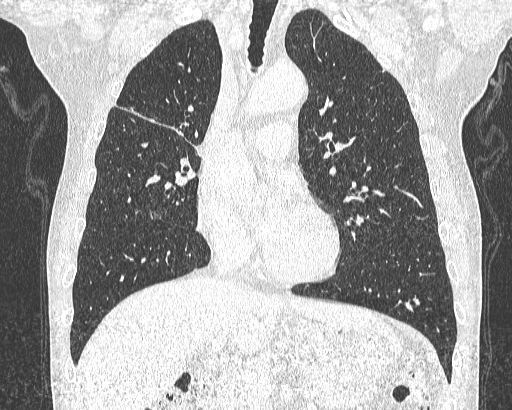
CT of the chest, coronal reformat, lung window (level -600, width 1500 HU).
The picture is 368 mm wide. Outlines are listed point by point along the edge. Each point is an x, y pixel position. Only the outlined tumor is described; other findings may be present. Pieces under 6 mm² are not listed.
Findings: There is a nodule within the right lung, with aerated lung around it, measuring about 8 by 7 mm on this plane. This plane passes near the tumor's edge. Its outline runs through (156, 210) (158, 213) (160, 213) (160, 216) (151, 217) (150, 216) (151, 211).